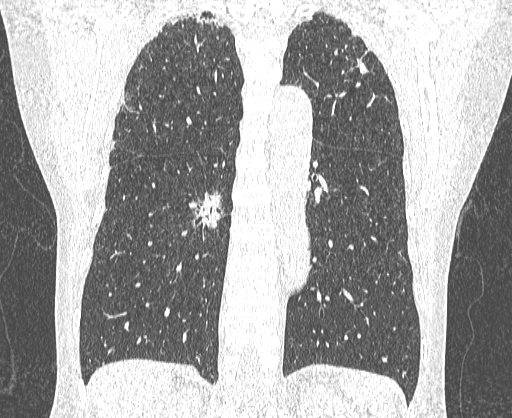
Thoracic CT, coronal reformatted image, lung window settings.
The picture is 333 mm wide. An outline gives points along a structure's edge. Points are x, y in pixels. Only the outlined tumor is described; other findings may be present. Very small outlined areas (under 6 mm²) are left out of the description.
There is a lesion in the mid right lung, measuring about 29 by 27 mm on this plane. Outline: 206,189 217,189 219,193 222,194 222,205 218,213 223,214 224,219 220,220 217,223 217,228 213,231 204,231 202,228 195,227 195,217 193,216 193,212 191,210 187,210 186,208 186,205 190,200 204,198. Concerning for primary lung cancer.